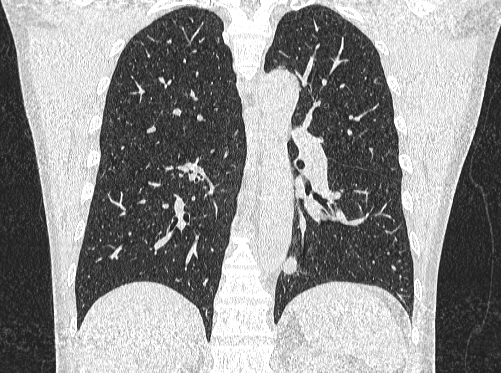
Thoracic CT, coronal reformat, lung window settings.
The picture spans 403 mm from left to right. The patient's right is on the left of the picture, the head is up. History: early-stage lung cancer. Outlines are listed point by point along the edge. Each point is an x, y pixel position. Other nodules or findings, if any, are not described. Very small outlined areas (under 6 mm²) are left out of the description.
On this image: This plane shows a solid nodule within the lower left lung, about 1.9 x 1.4 cm. Outline: 290,255 297,256 297,269 295,271 294,275 283,274 282,272 283,263 286,261 286,258.
Impression: In keeping with the known early-stage lung cancer.